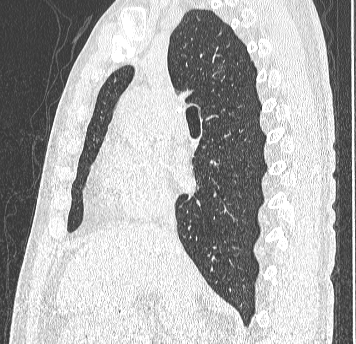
Chest CT, sagittal reformatted image through the right lung, lung window (level -600, width 1500 HU).
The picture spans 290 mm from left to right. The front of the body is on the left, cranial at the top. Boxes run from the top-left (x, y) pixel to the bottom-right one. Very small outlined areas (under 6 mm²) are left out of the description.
There is a nodule in the upper right lung, measuring about 1.2 x 1.0 cm on this plane. Position: (217, 61) to (227, 74). Primary lung cancer should be considered.